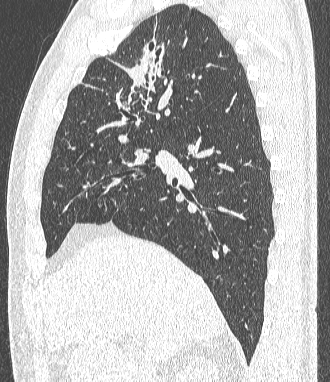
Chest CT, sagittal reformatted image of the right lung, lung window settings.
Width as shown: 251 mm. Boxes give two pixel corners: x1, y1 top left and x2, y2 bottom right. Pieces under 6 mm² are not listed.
Mass in the upper right lung, surrounded by aerated lung, about 5.5 x 2.9 cm in this plane. Location on the image: x1=124 y1=29 x2=166 y2=96. Concerning for primary lung cancer.